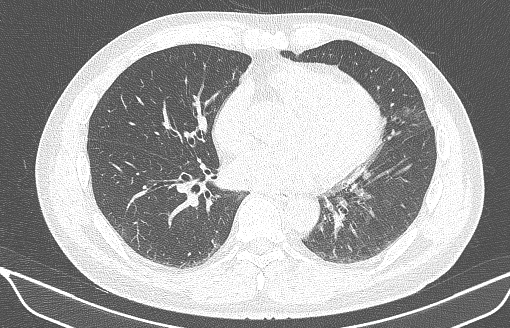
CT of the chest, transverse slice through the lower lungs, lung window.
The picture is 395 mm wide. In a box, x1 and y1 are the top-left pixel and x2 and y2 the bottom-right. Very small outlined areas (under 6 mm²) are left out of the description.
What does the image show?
A nodule is seen within the lower left lung, with aerated lung around it; it measures about 9 x 6 mm here. The tumor is larger on the slices below.
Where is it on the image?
It lies within x1=402 y1=106 x2=412 y2=113.